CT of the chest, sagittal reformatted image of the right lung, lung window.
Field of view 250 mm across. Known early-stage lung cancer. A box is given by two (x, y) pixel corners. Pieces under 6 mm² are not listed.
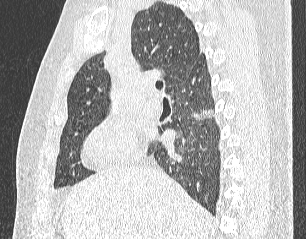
Description: This plane shows a solid nodule within the mid right lung, toward the back, about 1.9 x 1.4 cm. It lies within (193, 107)-(213, 123).
Summary: In keeping with the known early-stage lung cancer.